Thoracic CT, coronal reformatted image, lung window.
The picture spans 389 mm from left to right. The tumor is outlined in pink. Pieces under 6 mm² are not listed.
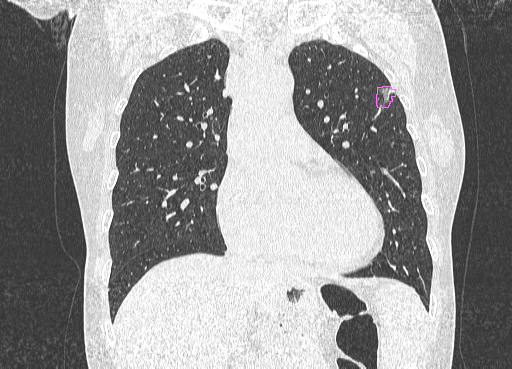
{"findings": "Nodule in the upper left lung, about 18 by 15 mm in this plane.", "impression": "Concerning for primary lung cancer."}